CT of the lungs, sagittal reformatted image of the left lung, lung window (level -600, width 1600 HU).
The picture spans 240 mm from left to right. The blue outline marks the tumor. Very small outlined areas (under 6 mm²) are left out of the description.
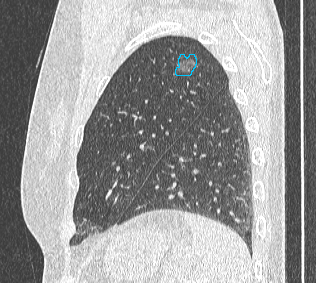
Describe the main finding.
This plane shows a nodule within the upper left lung, with aerated lung around it, about 20 x 15 mm. Suspicious for primary lung cancer.